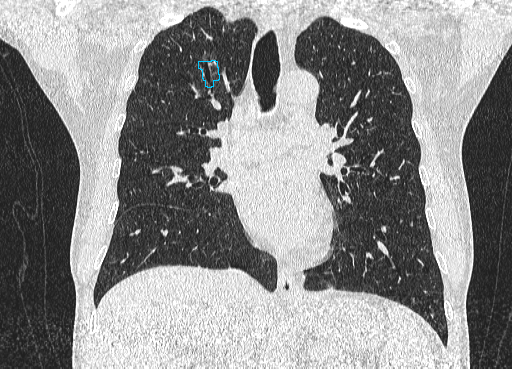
Thoracic CT, coronal reformatted image, lung window settings.
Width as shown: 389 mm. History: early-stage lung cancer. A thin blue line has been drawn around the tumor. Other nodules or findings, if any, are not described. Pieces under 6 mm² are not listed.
FINDINGS: Pure ground-glass nodule within the upper right lung, with aerated lung around it, about 21 x 16 mm in this plane.
IMPRESSION: This is the known early-stage lung cancer.